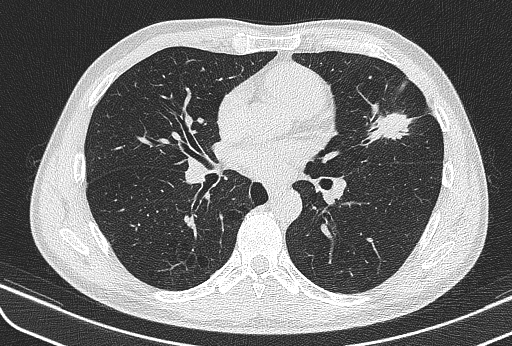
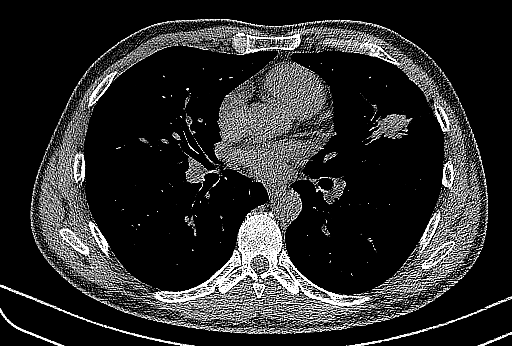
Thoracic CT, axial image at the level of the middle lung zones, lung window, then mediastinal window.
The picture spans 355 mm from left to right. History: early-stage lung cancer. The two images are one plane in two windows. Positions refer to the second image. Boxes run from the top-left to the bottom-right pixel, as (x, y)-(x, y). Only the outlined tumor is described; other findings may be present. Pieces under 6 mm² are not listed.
{"findings": "Solid lesion in the mid left lung, surrounded by aerated lung, about 2.6 x 1.9 cm in this plane.", "appearance": "It has a median attenuation of about 30 HU.", "position": "It lies within (374, 110)-(408, 139).", "impression": "This is the known early-stage lung cancer."}